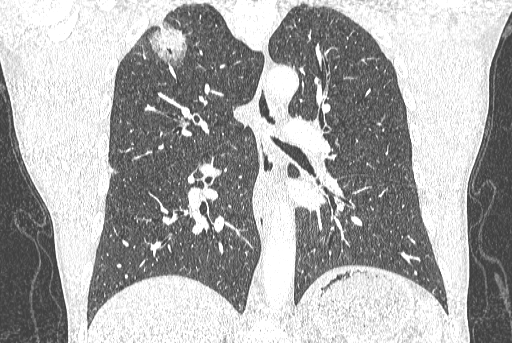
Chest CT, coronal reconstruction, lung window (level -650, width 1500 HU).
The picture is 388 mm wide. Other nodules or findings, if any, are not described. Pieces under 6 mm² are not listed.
There is a mass within the upper right lung, with aerated lung around it, measuring about 39 by 28 mm on this plane. Primary lung cancer should be considered.